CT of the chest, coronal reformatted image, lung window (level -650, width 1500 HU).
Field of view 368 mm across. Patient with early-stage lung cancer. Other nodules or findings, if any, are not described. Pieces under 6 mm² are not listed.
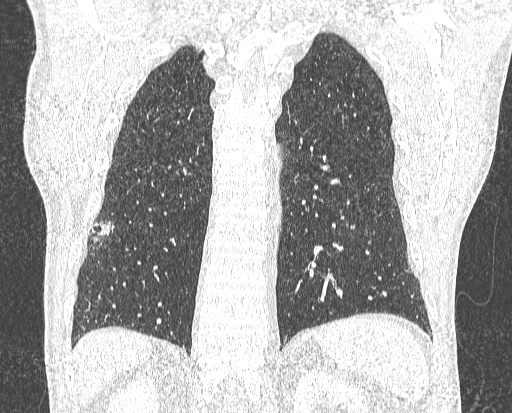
{"findings": "There is a nodule in the lower right lung, surrounded by aerated lung, measuring about 1.8 x 1.4 cm on this plane.", "impression": "This is the known early-stage lung cancer."}